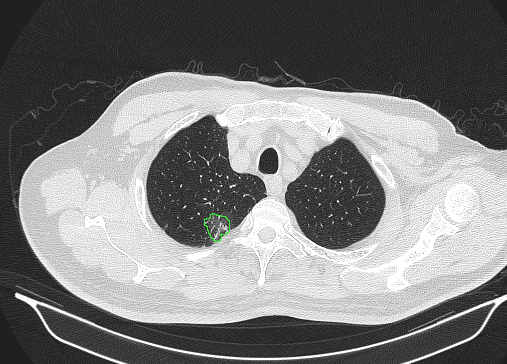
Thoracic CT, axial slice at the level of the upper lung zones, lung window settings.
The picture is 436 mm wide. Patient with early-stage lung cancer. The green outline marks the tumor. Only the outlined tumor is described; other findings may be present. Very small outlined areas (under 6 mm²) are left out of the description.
Description: There is a nodule in the upper right lung, posteriorly, measuring about 24 by 21 mm on this slice.
Summary: This is the known early-stage lung cancer.